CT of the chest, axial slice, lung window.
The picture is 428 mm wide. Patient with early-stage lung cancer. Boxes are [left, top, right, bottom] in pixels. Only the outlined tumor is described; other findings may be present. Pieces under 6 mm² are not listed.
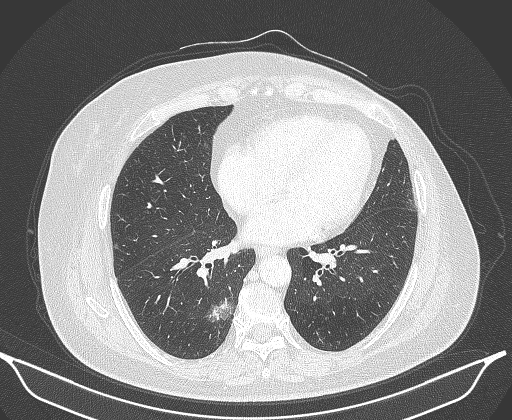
On this image: There is a nodule in the right lung, posteriorly, measuring about 2.5 x 1.9 cm on this slice. Its bounding box is [207, 300, 235, 323].
Summary: In keeping with the known early-stage lung cancer.